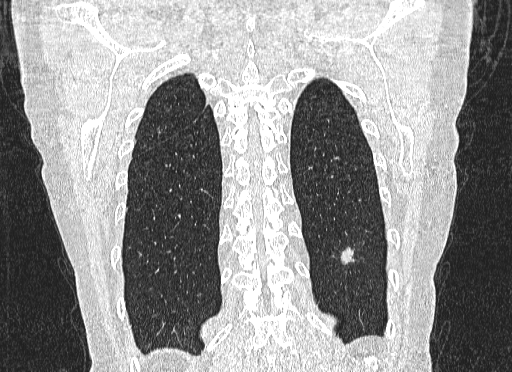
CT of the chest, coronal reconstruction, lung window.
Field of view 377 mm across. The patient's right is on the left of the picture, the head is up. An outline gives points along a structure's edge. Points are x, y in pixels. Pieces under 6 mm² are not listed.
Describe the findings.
This plane shows a solid nodule in the lower left lung, surrounded by aerated lung, about 14 by 10 mm. Suspicious for primary lung cancer.
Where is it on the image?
Its outline runs through (346, 247) (350, 247) (352, 250) (352, 260) (349, 264) (343, 264) (342, 262) (342, 253).